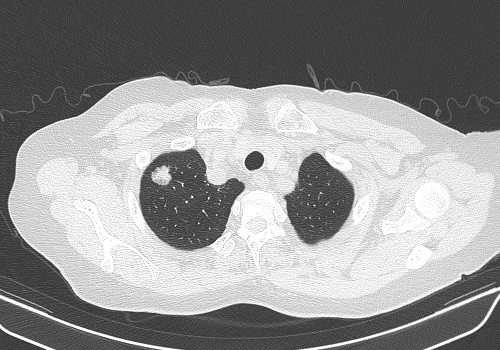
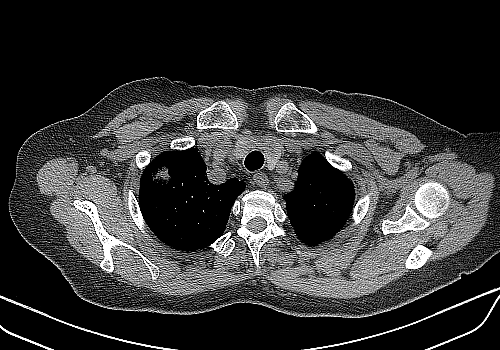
CT of the chest, axial slice, lung window, then mediastinal window.
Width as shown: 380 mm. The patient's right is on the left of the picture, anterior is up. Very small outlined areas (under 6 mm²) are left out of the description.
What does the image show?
A solid nodule is seen in the upper right lung, surrounded by aerated lung; it measures about 1.9 x 1.7 cm here. Suspicious for primary lung cancer.